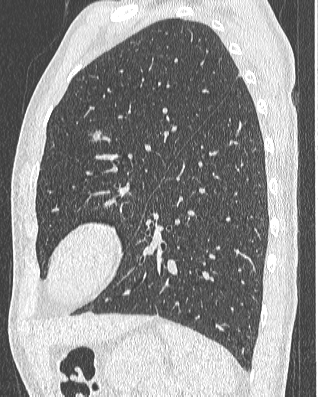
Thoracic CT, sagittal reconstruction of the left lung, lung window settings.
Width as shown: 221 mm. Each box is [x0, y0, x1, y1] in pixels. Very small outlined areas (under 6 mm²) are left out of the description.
{"findings": "A nodule is seen within the mid left lung, with aerated lung around it, toward the front; it measures about 14 by 13 mm here.", "position": "It lies within [91, 127, 109, 143].", "impression": "Concerning for primary lung cancer."}